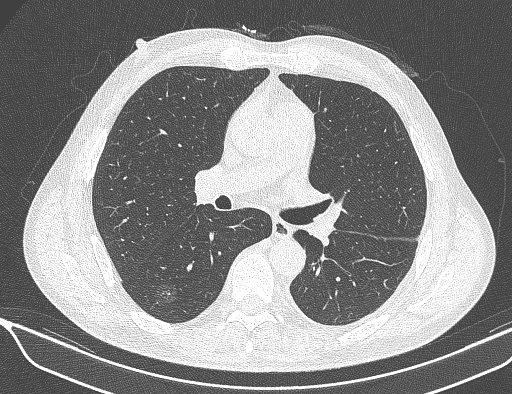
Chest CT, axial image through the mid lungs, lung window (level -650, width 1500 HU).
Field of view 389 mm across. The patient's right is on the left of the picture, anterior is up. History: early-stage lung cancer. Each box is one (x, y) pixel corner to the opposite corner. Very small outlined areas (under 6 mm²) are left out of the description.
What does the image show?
A pure ground-glass nodule is seen within the mid right lung, with aerated lung around it, toward the back; it measures about 19 x 16 mm here. This is the known early-stage lung cancer.
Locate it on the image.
Position: (153, 284) to (176, 305).